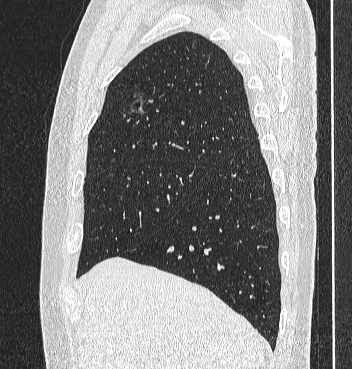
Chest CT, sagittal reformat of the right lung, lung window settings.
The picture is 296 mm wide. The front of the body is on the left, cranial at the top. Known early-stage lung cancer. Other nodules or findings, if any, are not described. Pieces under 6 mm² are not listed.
Lesion in the right lung, surrounded by aerated lung, about 25 x 20 mm in this plane. This is the known early-stage lung cancer.